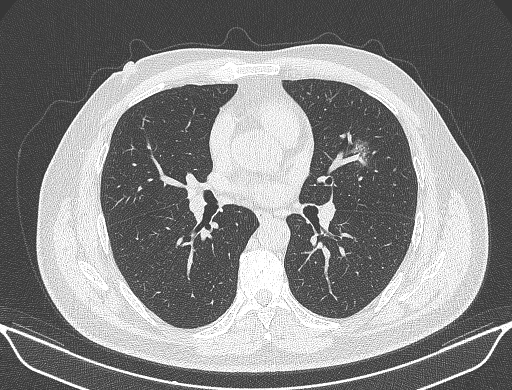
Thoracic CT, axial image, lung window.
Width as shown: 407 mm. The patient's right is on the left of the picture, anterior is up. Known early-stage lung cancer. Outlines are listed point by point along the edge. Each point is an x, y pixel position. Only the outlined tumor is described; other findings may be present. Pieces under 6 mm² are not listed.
{"findings": "There is a nodule in the mid left lung, surrounded by aerated lung, toward the front, measuring about 22 by 18 mm on this slice.", "position": "359,139 366,142 371,147 368,151 370,153 370,156 365,157 367,160 366,163 361,165 358,162 354,165 352,163 353,161 349,158 352,154 350,151 350,148 352,146 354,146 355,142.", "impression": "This is the known early-stage lung cancer."}